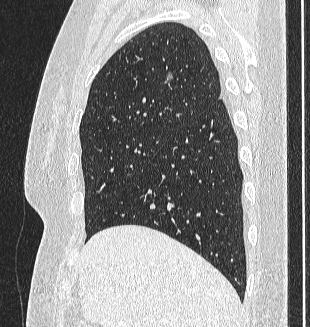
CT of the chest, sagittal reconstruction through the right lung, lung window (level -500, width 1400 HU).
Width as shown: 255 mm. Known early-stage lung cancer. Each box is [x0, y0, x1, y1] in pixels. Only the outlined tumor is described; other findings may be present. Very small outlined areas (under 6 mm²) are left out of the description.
Description: This plane shows a nodule within the upper right lung, with aerated lung around it, about 11 x 7 mm. It lies within [165, 72, 172, 84].
Conclusion: In keeping with the known early-stage lung cancer.